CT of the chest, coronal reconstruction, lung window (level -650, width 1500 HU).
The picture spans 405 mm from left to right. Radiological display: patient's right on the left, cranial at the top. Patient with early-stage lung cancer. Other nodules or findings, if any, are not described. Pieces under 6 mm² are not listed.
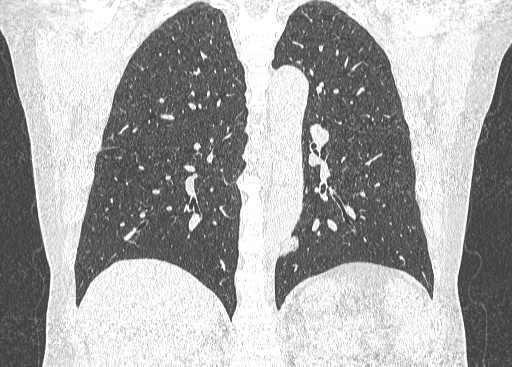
On this image: This plane shows a solid nodule within the lower left lung, about 2.0 x 1.3 cm.
Conclusion: This is the known early-stage lung cancer.